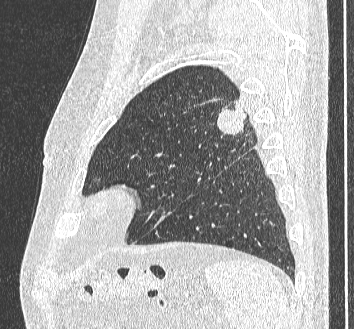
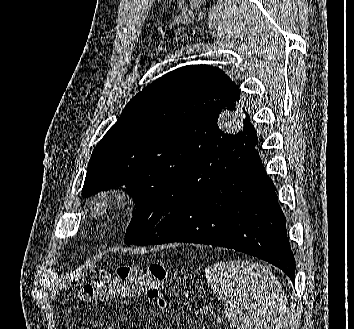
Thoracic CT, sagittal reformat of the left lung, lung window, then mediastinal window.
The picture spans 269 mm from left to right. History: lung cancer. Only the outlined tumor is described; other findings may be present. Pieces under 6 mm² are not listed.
{"findings": "There is a lesion in the mid left lung, toward the back, measuring about 28 x 25 mm on this plane. This plane passes near the tumor's edge.", "appearance": "It has a median CT number of about 15 HU."}